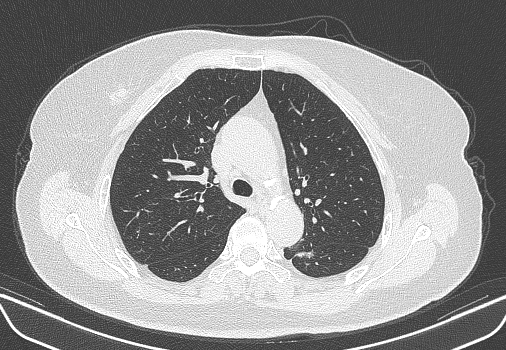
CT of the lungs, axial slice, lung window (level -600, width 1500 HU).
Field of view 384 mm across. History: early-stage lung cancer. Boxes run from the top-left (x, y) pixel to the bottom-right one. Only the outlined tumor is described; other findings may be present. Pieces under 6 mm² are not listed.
This slice shows a nodule in the left lung, surrounded by aerated lung, posteriorly, about 12 x 6 mm. This slice lies near the upper end of the tumor. Position: (298, 251) to (313, 257).